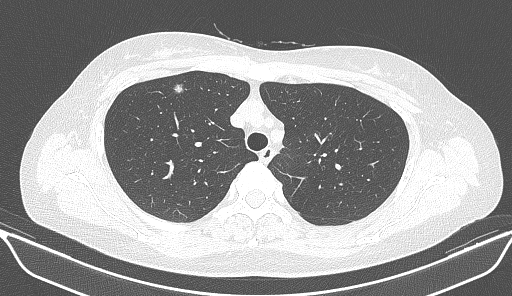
CT of the chest, axial slice, lung window settings.
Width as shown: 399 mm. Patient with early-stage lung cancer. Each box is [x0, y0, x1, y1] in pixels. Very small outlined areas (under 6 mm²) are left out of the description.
- Findings: Nodule in the upper right lung, surrounded by aerated lung, toward the front, about 11 x 9 mm in this plane.
- Position: It lies within [173, 84, 184, 96].
- Impression: In keeping with the known early-stage lung cancer.